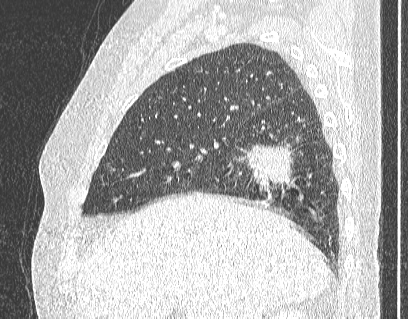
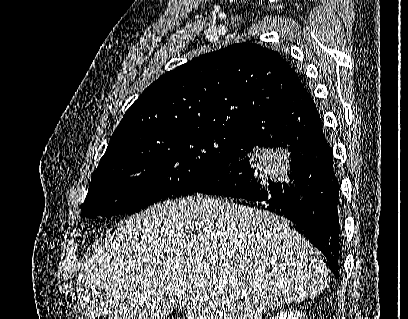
CT of the lungs, sagittal reconstruction through the right lung, lung window, then mediastinal window.
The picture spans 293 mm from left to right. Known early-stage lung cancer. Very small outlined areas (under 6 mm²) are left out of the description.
FINDINGS: This plane shows a solid mass in the right lung, surrounded by aerated lung, toward the back, about 37 by 33 mm. It has a median attenuation of about 45 HU.
Impression: In keeping with the known early-stage lung cancer.